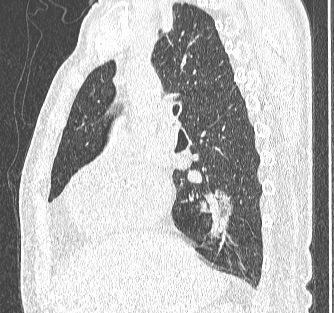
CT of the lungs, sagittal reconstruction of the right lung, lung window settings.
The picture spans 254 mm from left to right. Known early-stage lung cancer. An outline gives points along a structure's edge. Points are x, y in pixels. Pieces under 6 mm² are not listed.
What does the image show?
This plane shows a solid nodule in the lower right lung, surrounded by aerated lung, toward the back, about 37 by 21 mm. In keeping with the known early-stage lung cancer.
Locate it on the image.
Outline: 215,187 217,188 221,187 227,193 228,199 232,203 232,208 230,209 229,220 227,223 228,227 225,232 223,233 220,232 218,235 212,232 215,221 206,199 206,196.